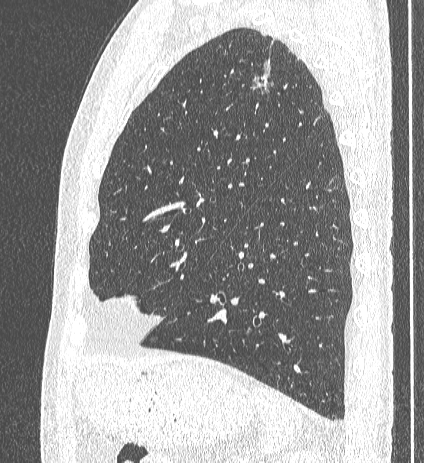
CT of the chest, sagittal reconstruction through the left lung, lung window.
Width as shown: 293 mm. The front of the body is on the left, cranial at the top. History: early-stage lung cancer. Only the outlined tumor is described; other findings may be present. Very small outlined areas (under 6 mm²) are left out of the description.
- Findings: Nodule in the upper left lung, surrounded by aerated lung, about 28 by 16 mm in this plane.
- Impression: This is the known early-stage lung cancer.